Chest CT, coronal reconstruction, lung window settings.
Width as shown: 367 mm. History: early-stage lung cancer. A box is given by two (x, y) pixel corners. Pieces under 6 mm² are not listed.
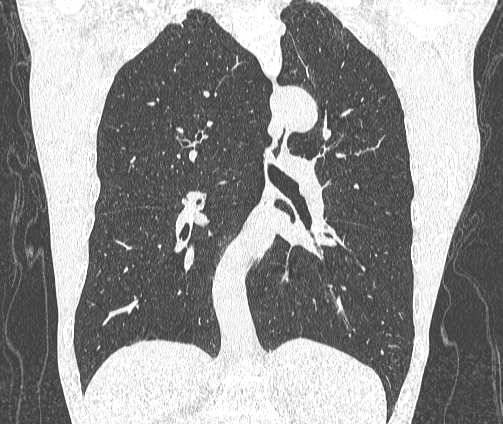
A nodule is seen in the upper left lung, surrounded by aerated lung; it measures about 10 by 7 mm here. Only the margin of the tumor lies in this plane. Its bounding box is (334, 31)-(344, 39).